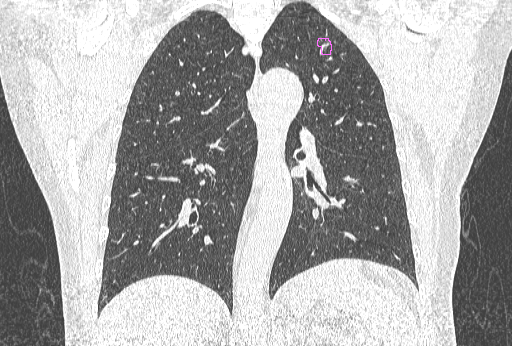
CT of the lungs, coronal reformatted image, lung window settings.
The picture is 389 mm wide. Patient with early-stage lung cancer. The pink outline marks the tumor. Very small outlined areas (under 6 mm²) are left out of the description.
Description: A pure ground-glass nodule is seen within the upper left lung, with aerated lung around it; it measures about 1.4 x 1.0 cm here.
Summary: In keeping with the known early-stage lung cancer.